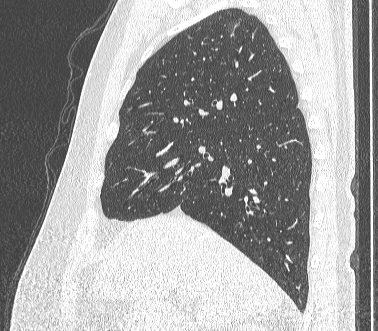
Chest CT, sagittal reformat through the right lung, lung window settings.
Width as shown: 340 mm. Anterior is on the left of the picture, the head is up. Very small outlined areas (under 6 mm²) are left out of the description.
FINDINGS: There is a ground-glass nodule within the upper right lung, with aerated lung around it, measuring about 1.7 x 1.3 cm on this plane.
Impression: Suspicious for primary lung cancer.